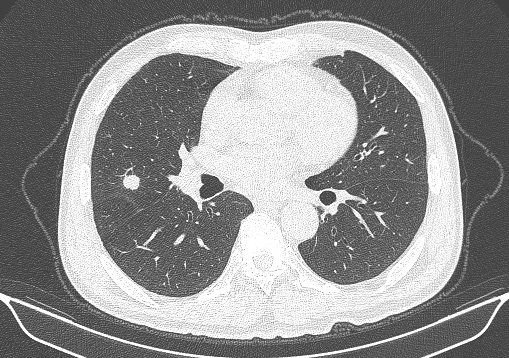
Chest CT, axial slice, lung window (level -650, width 1500 HU).
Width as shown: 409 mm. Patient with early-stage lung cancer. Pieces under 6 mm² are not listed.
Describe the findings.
Solid nodule within the right lung, with aerated lung around it, about 16 by 14 mm in this plane. This is the known early-stage lung cancer.